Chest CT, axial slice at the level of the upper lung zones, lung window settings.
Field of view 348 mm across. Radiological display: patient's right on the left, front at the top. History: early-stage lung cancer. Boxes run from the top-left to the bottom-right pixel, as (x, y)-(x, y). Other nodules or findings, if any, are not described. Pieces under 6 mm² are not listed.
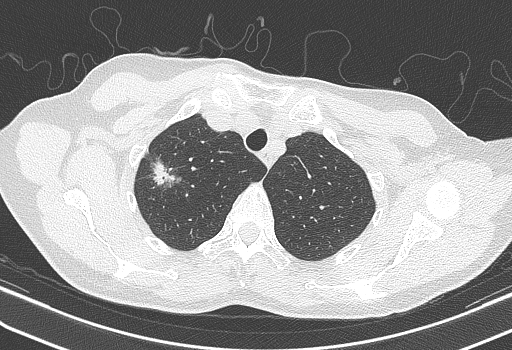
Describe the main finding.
This slice shows a nodule in the upper right lung, surrounded by aerated lung, about 26 x 20 mm. This is the known early-stage lung cancer.
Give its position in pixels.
Position: (149, 157)-(181, 189).